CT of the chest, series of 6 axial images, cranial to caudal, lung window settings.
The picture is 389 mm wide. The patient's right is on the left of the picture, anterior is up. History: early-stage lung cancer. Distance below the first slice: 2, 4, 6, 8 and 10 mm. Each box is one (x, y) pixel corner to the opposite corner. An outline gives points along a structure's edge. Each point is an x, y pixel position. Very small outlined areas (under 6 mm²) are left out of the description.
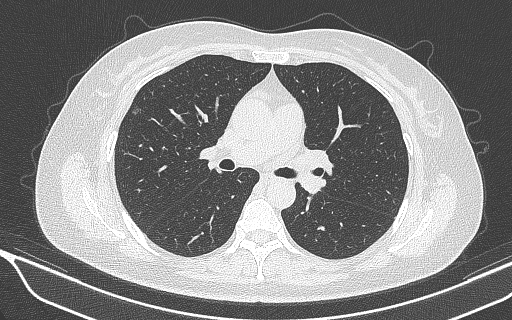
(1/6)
Nodule within the mid right lung, with aerated lung around it, toward the front, about 8 x 7 mm in this plane. This slice lies near the upper end of the tumor. Position: (132, 106) to (140, 115).
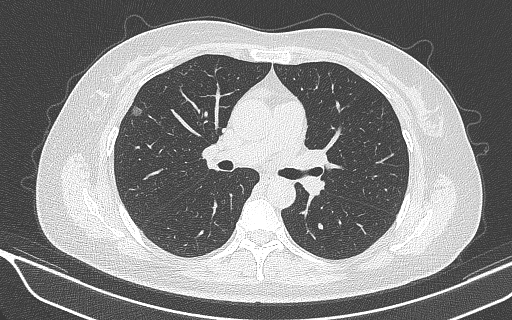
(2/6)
It measures about 10 by 9 mm on this slice. The tumor is larger on the slices below. It lies within (132, 105) to (143, 115).
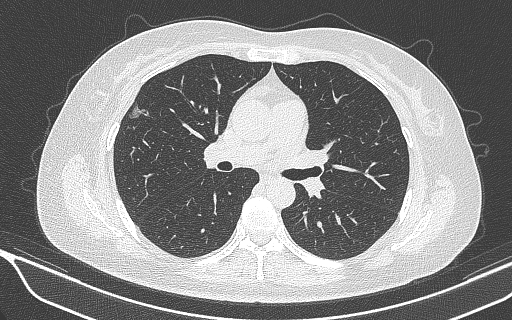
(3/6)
Nodule within the mid right lung, anteriorly, about 17 by 12 mm in this plane. Its outline runs through 142,100 145,103 140,108 141,109 145,108 147,111 145,113 139,114 136,119 132,118 129,113 133,110 135,105.
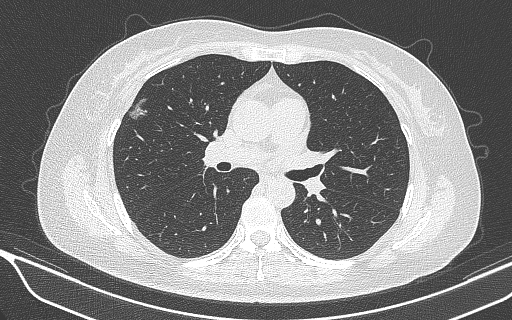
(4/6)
At this level it is about 21 x 14 mm. Its bounding box is (128, 99) to (149, 120).
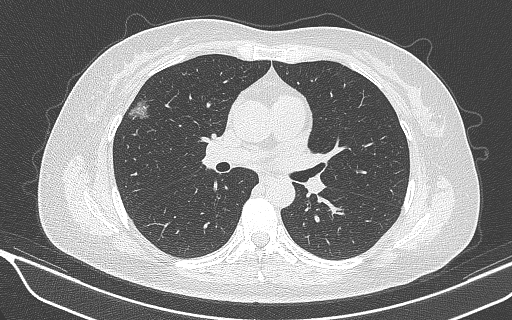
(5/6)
There is a nodule within the mid right lung, with aerated lung around it, toward the front, measuring about 2.1 x 1.5 cm on this slice. Its bounding box is (129, 99) to (150, 119).
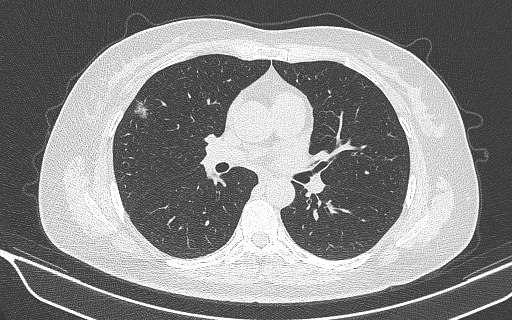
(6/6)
At this level it is about 16 x 14 mm. It lies within (130, 100) to (149, 118).
Conclusion: The nodule measures 21 by 15 mm at its widest and spans 18 mm craniocaudally. In keeping with the known early-stage lung cancer.